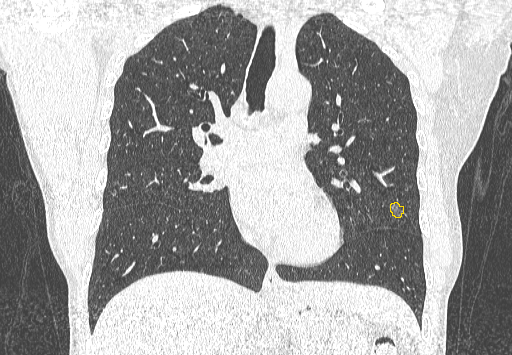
Chest CT, coronal reconstruction, lung window settings.
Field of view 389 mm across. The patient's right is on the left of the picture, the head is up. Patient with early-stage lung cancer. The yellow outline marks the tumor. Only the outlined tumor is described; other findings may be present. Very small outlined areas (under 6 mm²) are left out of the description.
{"findings": "This plane shows a nodule in the left lung, surrounded by aerated lung, about 11 by 9 mm.", "impression": "This is the known early-stage lung cancer."}